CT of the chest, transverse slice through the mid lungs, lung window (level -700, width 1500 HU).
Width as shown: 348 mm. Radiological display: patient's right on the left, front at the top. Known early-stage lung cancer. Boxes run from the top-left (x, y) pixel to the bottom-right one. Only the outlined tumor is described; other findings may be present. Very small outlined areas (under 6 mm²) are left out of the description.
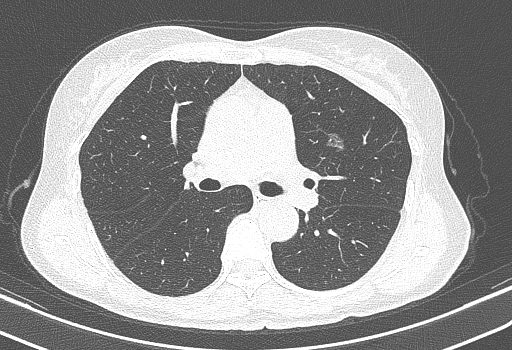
Findings: Nodule within the mid left lung, with aerated lung around it, about 15 x 12 mm in this plane. It lies within (326, 133) to (344, 150).
Impression: This is the known early-stage lung cancer.